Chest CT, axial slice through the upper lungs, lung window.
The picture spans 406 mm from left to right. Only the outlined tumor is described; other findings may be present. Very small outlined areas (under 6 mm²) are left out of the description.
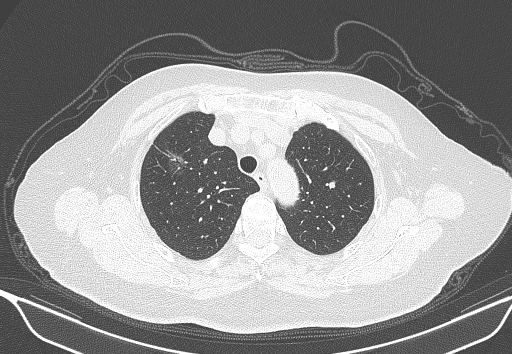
This slice shows a nodule in the upper right lung, surrounded by aerated lung, about 18 by 13 mm. Concerning for primary lung cancer.